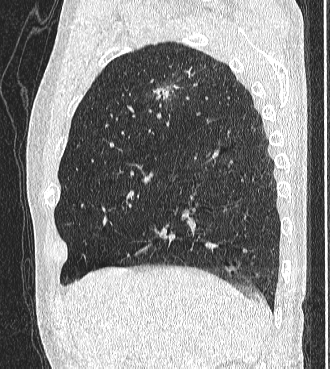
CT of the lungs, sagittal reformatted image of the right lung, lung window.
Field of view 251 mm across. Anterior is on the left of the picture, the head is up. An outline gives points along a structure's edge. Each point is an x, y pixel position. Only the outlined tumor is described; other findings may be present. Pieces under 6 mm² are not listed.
FINDINGS: This plane shows a lesion within the right lung, with aerated lung around it, about 22 x 15 mm. Its edge follows 161,83 170,84 171,87 174,84 177,84 179,87 178,90 174,94 172,94 169,99 165,100 164,102 162,102 159,98 157,98 151,92 152,88 159,87.
Impression: Primary lung cancer should be considered.